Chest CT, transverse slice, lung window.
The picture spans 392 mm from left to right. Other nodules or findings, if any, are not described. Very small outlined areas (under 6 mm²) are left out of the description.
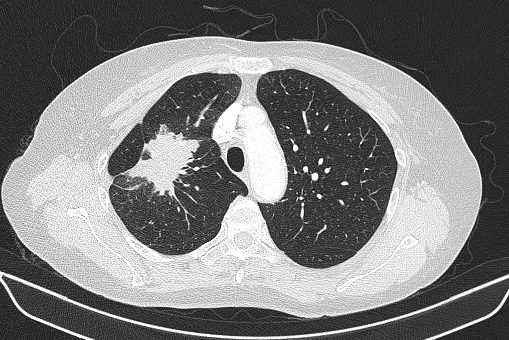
Description: This slice shows a solid mass in the upper right lung, surrounded by aerated lung, about 60 by 41 mm.
Summary: Suspicious for primary lung cancer.